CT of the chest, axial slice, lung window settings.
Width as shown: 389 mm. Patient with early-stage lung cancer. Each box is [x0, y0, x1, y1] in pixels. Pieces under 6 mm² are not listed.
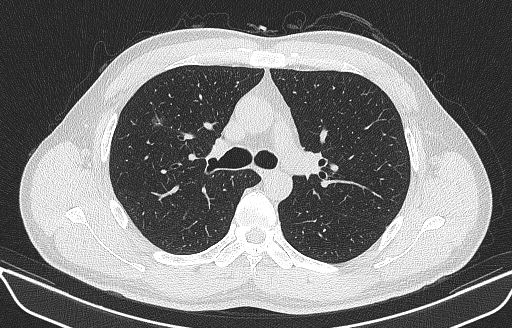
This slice shows a nodule within the right lung, with aerated lung around it, toward the front, about 10 by 9 mm. It lies within [151, 117, 163, 127]. This is the known early-stage lung cancer.